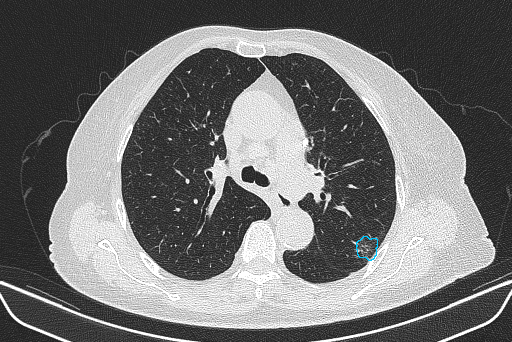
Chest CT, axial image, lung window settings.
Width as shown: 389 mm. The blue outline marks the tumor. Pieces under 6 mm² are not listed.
Findings: There is a nodule in the left lung, toward the back, measuring about 18 by 17 mm on this slice.
Impression: Concerning for primary lung cancer.